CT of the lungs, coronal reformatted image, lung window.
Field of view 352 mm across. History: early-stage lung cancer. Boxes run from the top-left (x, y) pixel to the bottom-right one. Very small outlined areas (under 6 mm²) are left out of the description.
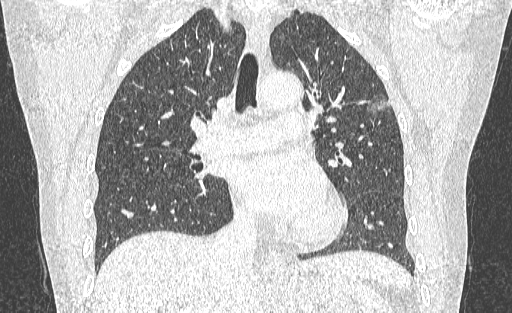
Description: This plane shows a nodule in the left lung, about 17 by 16 mm. Position: (365, 95) to (387, 114).
IMPRESSION: In keeping with the known early-stage lung cancer.